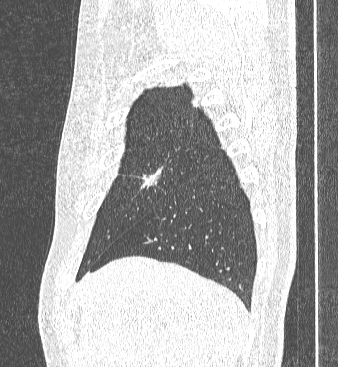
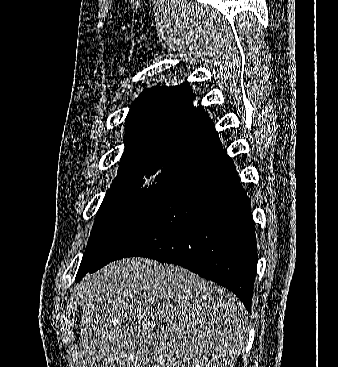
CT of the chest, sagittal reformat of the right lung, lung window, then mediastinal window.
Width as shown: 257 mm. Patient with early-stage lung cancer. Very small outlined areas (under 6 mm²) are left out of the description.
- Findings: There is a nodule in the mid right lung, surrounded by aerated lung, measuring about 22 by 14 mm on this plane.
- Impression: In keeping with the known early-stage lung cancer.